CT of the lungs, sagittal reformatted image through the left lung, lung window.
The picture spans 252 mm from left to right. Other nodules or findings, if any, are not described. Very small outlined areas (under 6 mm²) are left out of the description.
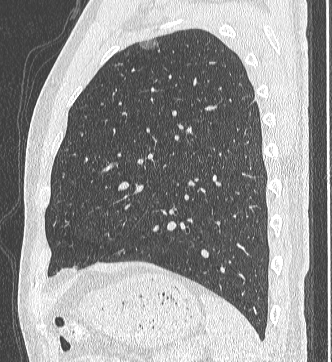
Description: A pure ground-glass nodule is seen in the upper left lung; it measures about 16 by 10 mm here.
Conclusion: Concerning for primary lung cancer.